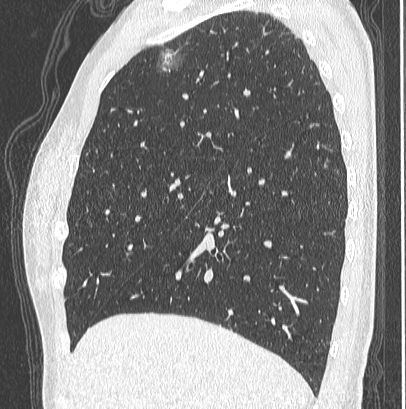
CT of the lungs, sagittal reformatted image of the right lung, lung window settings.
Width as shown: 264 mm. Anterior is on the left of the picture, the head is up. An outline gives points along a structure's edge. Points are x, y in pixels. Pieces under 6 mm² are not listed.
{"findings": "A nodule is seen within the upper right lung, with aerated lung around it, anteriorly; it measures about 22 by 19 mm here.", "position": "Its outline runs through (167, 46) (170, 46) (171, 48) (176, 48) (179, 52) (184, 52) (186, 62) (185, 64) (182, 64) (181, 67) (177, 70) (171, 70) (168, 74) (159, 74) (156, 65) (156, 57) (161, 48) (166, 48).", "impression": "Concerning for primary lung cancer."}